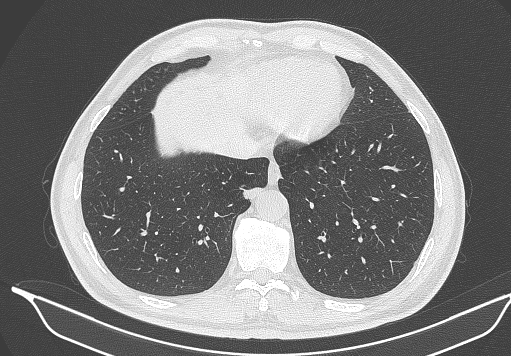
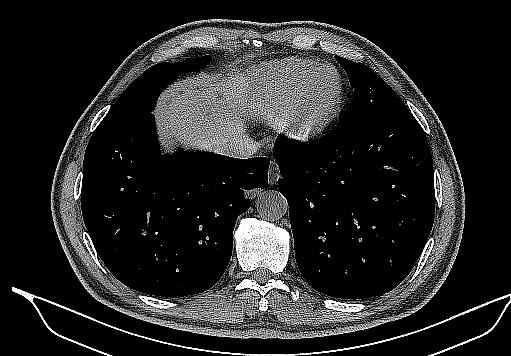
CT of the chest, axial slice at the level of the lower lung zones, shown in a lung window and a soft-tissue window.
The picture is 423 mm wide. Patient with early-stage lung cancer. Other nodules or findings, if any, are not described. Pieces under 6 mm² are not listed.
On this image: There is a solid nodule in the chest, measuring about 1.8 x 1.4 cm on this slice.
Impression: In keeping with the known early-stage lung cancer.